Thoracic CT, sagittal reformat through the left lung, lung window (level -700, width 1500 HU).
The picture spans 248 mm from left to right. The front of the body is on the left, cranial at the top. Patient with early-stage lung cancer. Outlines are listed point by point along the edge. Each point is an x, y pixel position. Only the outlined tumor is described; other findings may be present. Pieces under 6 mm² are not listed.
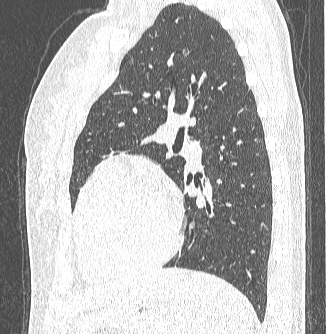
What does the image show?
This plane shows a nodule in the upper left lung, surrounded by aerated lung, about 9 x 8 mm. This is the known early-stage lung cancer.
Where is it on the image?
Its edge follows 183,49 191,49 191,54 188,54 184,58 182,54.